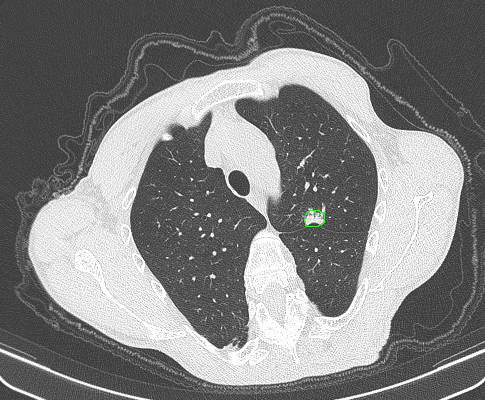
Thoracic CT, axial slice through the upper lungs, lung window settings.
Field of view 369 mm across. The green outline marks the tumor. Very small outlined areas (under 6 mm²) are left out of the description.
{"findings": "Nodule within the upper left lung, with aerated lung around it, about 16 x 13 mm in this plane.", "impression": "Suspicious for primary lung cancer."}